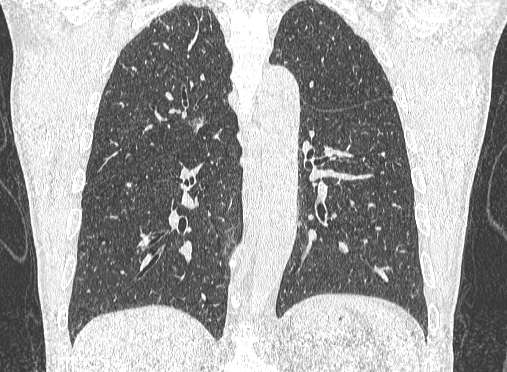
CT of the chest, coronal reformatted image, lung window.
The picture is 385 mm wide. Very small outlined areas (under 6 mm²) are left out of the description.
Description: This plane shows a nodule within the right lung, with aerated lung around it, about 18 x 12 mm.
Summary: Suspicious for primary lung cancer.